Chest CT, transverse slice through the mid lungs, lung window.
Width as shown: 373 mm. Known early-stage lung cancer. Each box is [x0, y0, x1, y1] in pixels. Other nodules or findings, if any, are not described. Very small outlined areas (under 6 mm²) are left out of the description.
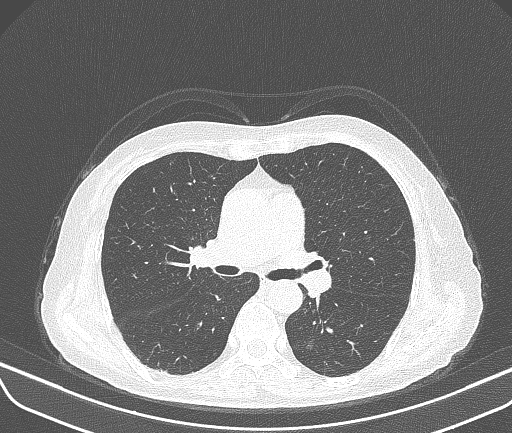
On this image: The outlined tumor is cut in two separate parts on this slice. The tumor lies within the mid left lung, toward the back. Part 1 measures about 10 by 8 mm. Part 2 measures about 6 x 2 mm. The tumor is larger on the slices above. Part 1. Position: [305, 340, 318, 350]. Part 2. Its bounding box is [323, 355, 330, 357].